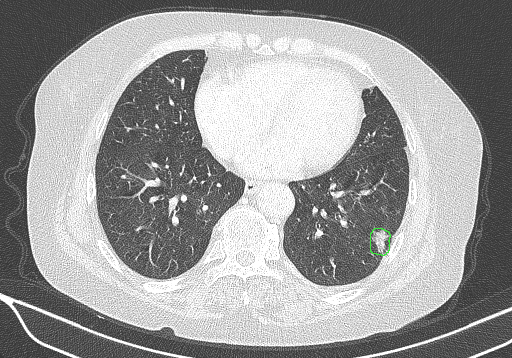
CT of the chest, axial slice, lung window (level -600, width 1500 HU).
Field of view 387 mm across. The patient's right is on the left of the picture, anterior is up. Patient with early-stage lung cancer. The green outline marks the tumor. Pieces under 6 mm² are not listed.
FINDINGS: A nodule is seen within the lower left lung, posteriorly; it measures about 2.1 x 1.7 cm here.
Conclusion: In keeping with the known early-stage lung cancer.